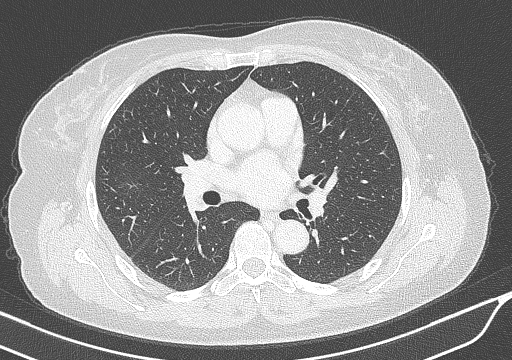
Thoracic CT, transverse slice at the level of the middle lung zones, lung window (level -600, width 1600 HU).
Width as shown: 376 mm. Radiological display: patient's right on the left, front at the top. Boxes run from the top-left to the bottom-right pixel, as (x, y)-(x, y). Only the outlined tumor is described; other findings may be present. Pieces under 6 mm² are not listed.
- Findings: There is a nodule within the mid right lung, with aerated lung around it, measuring about 7 by 6 mm on this slice. The tumor is larger on the slices above.
- Position: It lies within (132, 183)-(138, 190).